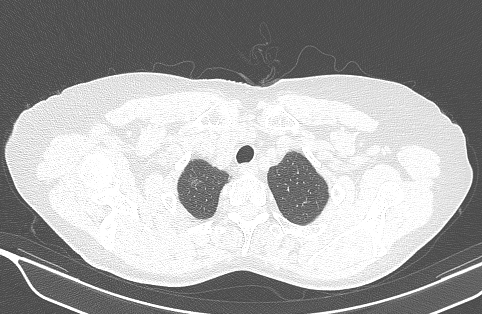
Chest CT, transverse slice, lung window settings.
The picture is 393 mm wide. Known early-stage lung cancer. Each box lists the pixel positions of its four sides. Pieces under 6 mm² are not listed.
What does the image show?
There is a pure ground-glass nodule within the upper right lung, with aerated lung around it, measuring about 1.2 x 1.0 cm on this slice. This is the known early-stage lung cancer.
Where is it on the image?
Position: left=189, top=177, right=201, bottom=190.